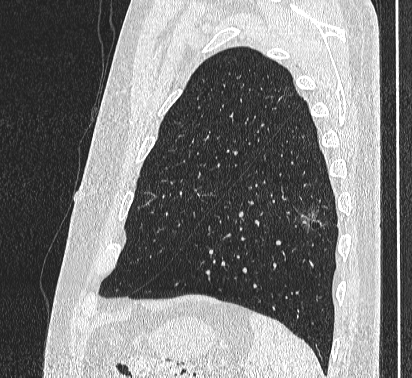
CT of the lungs, sagittal reconstruction through the left lung, lung window.
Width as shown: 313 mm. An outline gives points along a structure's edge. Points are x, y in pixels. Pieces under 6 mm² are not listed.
FINDINGS: This plane shows a nodule within the left lung, with aerated lung around it, toward the back, about 22 by 17 mm. Outline: 311,205 316,209 319,219 323,222 322,227 320,225 316,226 315,232 312,229 305,227 303,222 301,221 301,216 303,215 304,209 308,209.
Impression: Suspicious for primary lung cancer.